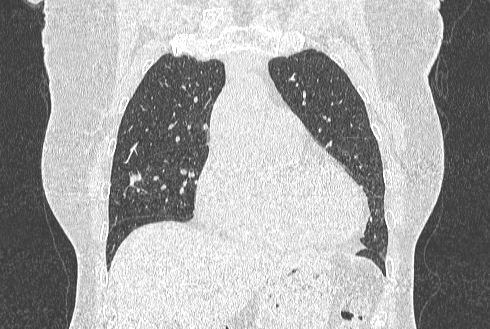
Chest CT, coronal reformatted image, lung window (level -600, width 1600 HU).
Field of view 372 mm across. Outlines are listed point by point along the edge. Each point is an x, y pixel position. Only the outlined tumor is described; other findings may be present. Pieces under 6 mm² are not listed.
Findings: A nodule is seen within the right lung, with aerated lung around it; it measures about 12 x 8 mm here. This plane passes near the tumor's edge. Its edge follows 137,172 139,175 141,175 141,177 140,179 136,180 136,183 133,186 131,185 130,182 132,179 132,175 136,174.